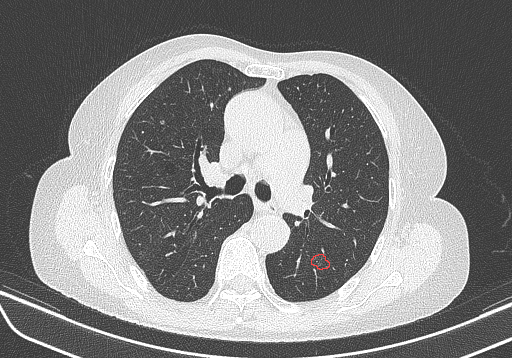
Chest CT, axial slice, lung window (level -600, width 1500 HU).
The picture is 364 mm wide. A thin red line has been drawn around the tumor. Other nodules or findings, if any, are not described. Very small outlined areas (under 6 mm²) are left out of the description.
On this image: Nodule within the mid left lung, with aerated lung around it, toward the back, about 1.3 x 1.0 cm in this plane.
Impression: Concerning for primary lung cancer.